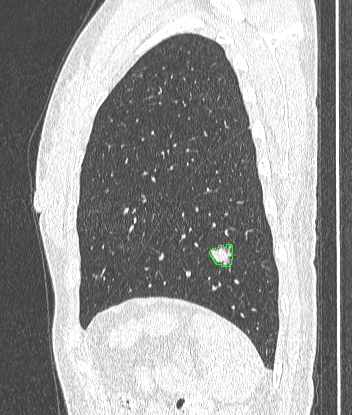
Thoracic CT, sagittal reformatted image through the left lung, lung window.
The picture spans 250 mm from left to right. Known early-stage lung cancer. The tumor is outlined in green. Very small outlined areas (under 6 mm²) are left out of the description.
On this image: There is a solid nodule within the lower left lung, with aerated lung around it, toward the back, measuring about 1.7 x 1.6 cm on this plane.
Impression: In keeping with the known early-stage lung cancer.